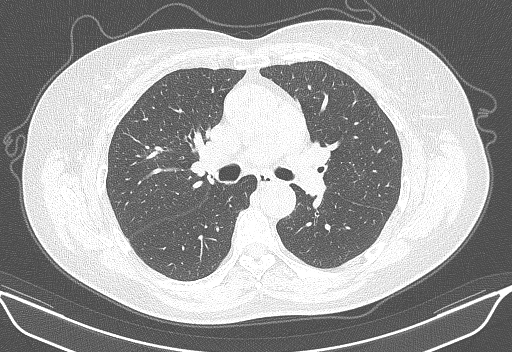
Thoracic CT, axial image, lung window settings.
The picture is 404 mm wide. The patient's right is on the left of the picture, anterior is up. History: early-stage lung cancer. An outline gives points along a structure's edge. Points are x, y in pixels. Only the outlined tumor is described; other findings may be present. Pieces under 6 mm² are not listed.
Findings: A nodule is seen in the mid right lung, surrounded by aerated lung; it measures about 19 by 14 mm here. Outline: (150, 145) (158, 147) (160, 146) (163, 149) (155, 161) (151, 159) (148, 160) (146, 158) (144, 159) (141, 154) (144, 147) (146, 146) (148, 147).
Summary: In keeping with the known early-stage lung cancer.